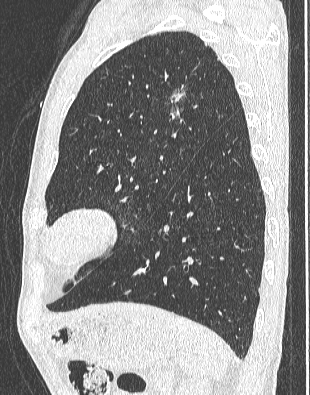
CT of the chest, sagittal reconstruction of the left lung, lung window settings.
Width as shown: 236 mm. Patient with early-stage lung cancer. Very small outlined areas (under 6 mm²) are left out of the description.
FINDINGS: Lesion within the upper left lung, with aerated lung around it, about 2.9 x 1.7 cm in this plane.
Impression: This is the known early-stage lung cancer.